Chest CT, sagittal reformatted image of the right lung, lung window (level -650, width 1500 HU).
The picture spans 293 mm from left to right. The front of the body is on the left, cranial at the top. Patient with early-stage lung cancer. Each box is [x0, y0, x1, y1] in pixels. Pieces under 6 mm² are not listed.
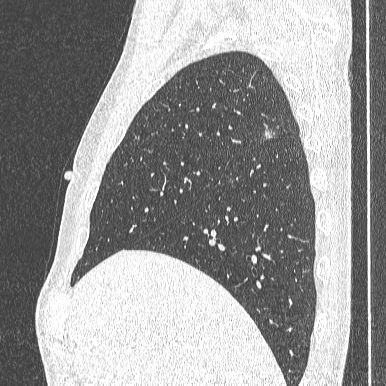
FINDINGS: Nodule in the right lung, surrounded by aerated lung, posteriorly, about 1.5 x 1.3 cm in this plane. Position: [263, 126, 276, 140].
Summary: In keeping with the known early-stage lung cancer.